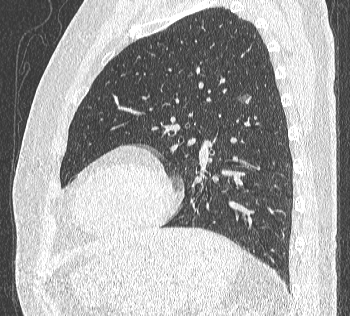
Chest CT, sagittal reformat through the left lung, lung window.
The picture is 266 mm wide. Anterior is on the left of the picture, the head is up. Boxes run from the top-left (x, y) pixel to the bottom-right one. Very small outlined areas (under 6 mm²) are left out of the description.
- Findings: There is a nodule in the left lung, surrounded by aerated lung, posteriorly, measuring about 12 x 9 mm on this plane. Only the margin of the tumor lies in this plane.
- Position: (239, 93) to (252, 103).